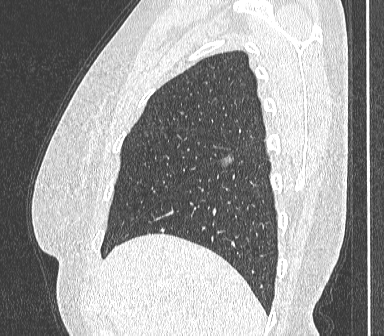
Chest CT, sagittal reconstruction of the right lung, lung window settings.
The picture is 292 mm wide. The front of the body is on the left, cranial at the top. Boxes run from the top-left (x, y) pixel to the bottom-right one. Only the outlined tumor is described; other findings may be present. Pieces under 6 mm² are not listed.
Description: A nodule is seen in the mid right lung, surrounded by aerated lung; it measures about 12 by 9 mm here. It lies within (220, 155) to (232, 166).
IMPRESSION: Primary lung cancer should be considered.